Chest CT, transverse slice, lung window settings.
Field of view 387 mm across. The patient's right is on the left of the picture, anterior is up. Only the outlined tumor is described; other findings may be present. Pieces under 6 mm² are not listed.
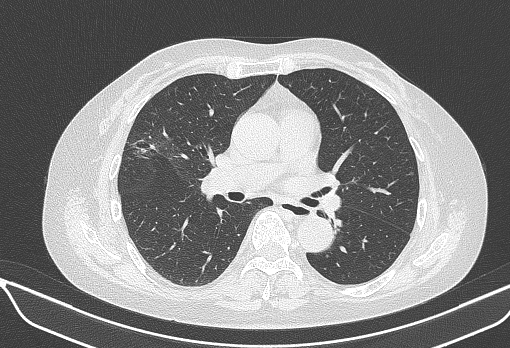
Findings: A mass is seen within the mid right lung, with aerated lung around it; it measures about 38 by 34 mm here.
Conclusion: Suspicious for primary lung cancer.